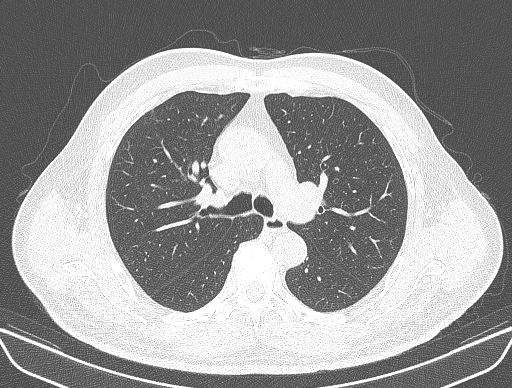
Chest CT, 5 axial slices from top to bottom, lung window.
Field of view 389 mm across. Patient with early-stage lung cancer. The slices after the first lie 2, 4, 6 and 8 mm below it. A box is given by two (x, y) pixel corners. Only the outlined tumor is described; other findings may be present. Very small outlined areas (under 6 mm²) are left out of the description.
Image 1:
There is a nodule in the right lung, surrounded by aerated lung, measuring about 6 by 5 mm on this slice. The tumor is larger on the slices below. Position: (143, 191)-(150, 197).
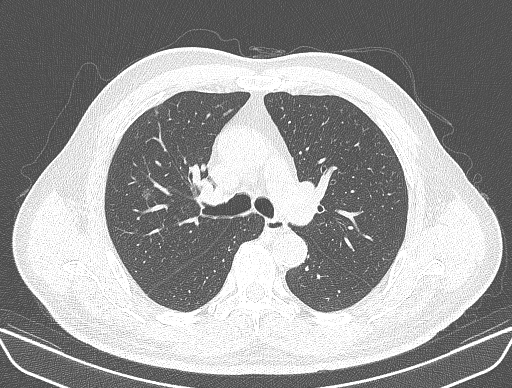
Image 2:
At this level it is about 11 by 11 mm. Position: (141, 187)-(154, 200).
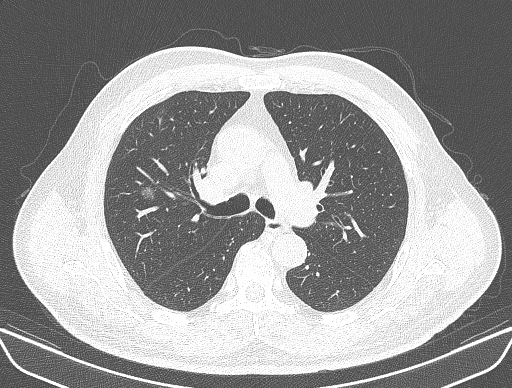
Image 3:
At this level it is about 1.4 x 1.1 cm. Location on the image: (141, 186)-(156, 201).
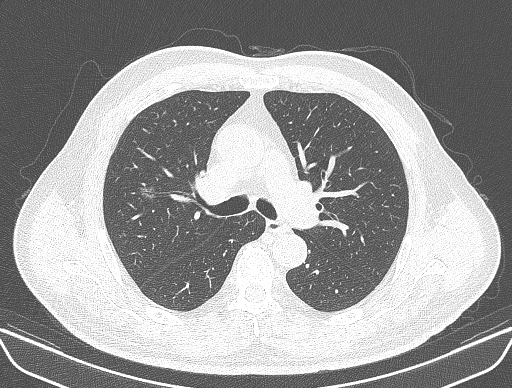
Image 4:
A ground-glass nodule is seen within the mid right lung, with aerated lung around it; it measures about 14 by 12 mm here. Location on the image: (139, 185)-(155, 199).
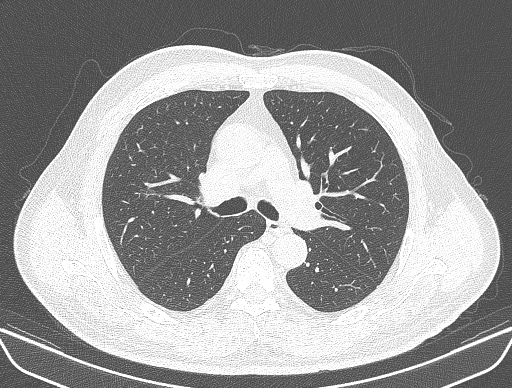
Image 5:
The ground-glass nodule measures about 14 by 11 mm here. Its bounding box is (140, 185)-(155, 198).
Impression: The pure ground-glass nodule measures 14 x 11 mm at its widest and spans 12 mm craniocaudally. In keeping with the known early-stage lung cancer.